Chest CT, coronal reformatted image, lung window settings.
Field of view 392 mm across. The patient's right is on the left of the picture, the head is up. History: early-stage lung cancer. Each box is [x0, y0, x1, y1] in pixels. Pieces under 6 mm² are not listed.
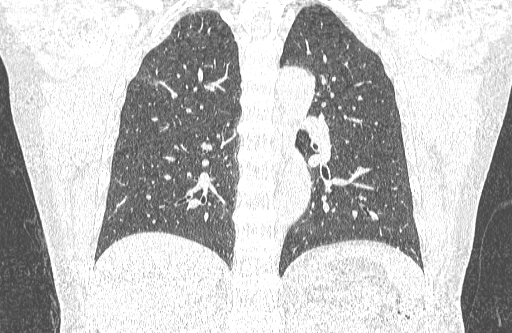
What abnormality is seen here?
There is a nodule within the upper right lung, with aerated lung around it, measuring about 16 by 10 mm on this plane. This is the known early-stage lung cancer.
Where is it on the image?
It lies within [140, 74, 158, 85].